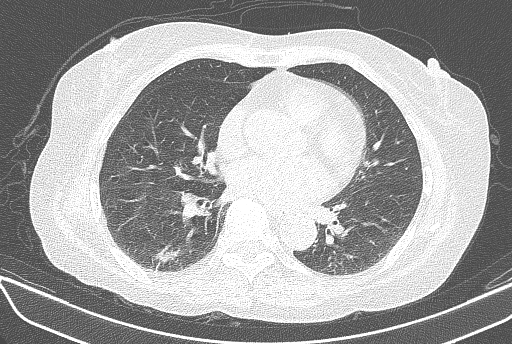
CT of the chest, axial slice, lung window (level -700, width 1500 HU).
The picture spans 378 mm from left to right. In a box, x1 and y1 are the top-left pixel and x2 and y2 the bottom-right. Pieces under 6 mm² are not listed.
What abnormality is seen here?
A nodule is seen within the right lung, posteriorly; it measures about 9 x 5 mm here. The tumor is larger on the slices above.
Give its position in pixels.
Its bounding box is x1=160 y1=253 x2=171 y2=260.